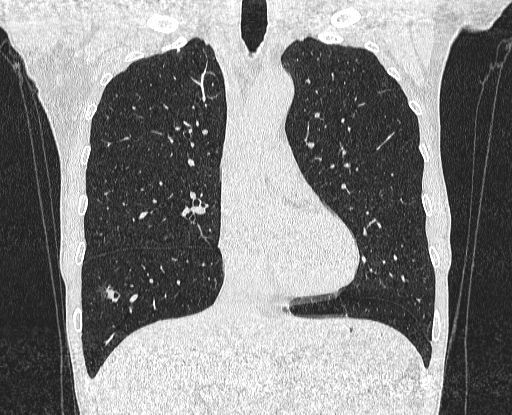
Thoracic CT, coronal reconstruction, lung window settings.
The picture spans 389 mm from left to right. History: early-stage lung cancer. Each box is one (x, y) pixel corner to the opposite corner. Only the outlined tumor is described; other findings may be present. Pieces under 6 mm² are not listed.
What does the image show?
A nodule is seen in the lower right lung, surrounded by aerated lung; it measures about 1.8 x 1.3 cm here. In keeping with the known early-stage lung cancer.
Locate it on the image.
Location on the image: (101, 286) to (120, 302).